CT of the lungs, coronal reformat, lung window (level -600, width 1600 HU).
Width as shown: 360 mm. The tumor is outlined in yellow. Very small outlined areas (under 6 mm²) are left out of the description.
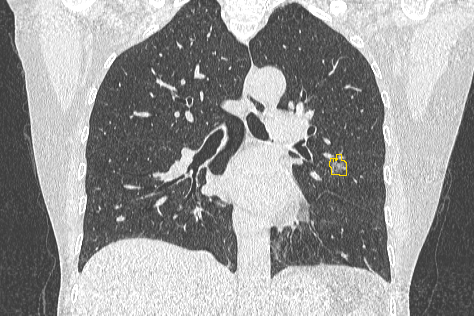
On this image: Nodule within the left lung, with aerated lung around it, about 1.6 x 1.3 cm in this plane.
Summary: Concerning for primary lung cancer.